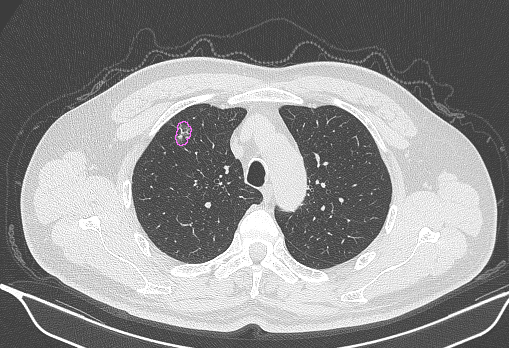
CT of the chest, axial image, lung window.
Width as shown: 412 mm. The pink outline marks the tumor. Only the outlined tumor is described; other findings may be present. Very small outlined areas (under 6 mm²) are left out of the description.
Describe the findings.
A nodule is seen within the upper right lung, with aerated lung around it, anteriorly; it measures about 1.9 x 1.1 cm here. Primary lung cancer should be considered.